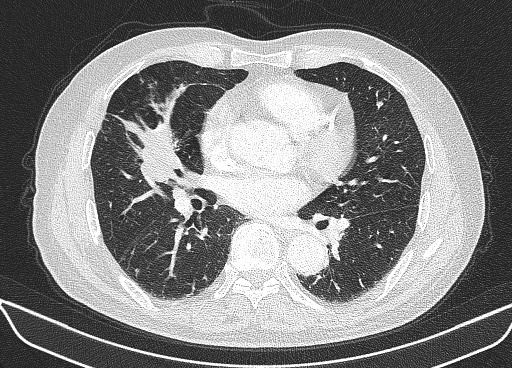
Thoracic CT, axial slice, lung window.
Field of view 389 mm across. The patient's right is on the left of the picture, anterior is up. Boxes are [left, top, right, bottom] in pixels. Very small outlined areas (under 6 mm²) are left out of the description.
FINDINGS: This slice shows a solid mass in the right lung, about 46 x 42 mm. Position: [138, 126, 184, 182].
IMPRESSION: Primary lung cancer should be considered.